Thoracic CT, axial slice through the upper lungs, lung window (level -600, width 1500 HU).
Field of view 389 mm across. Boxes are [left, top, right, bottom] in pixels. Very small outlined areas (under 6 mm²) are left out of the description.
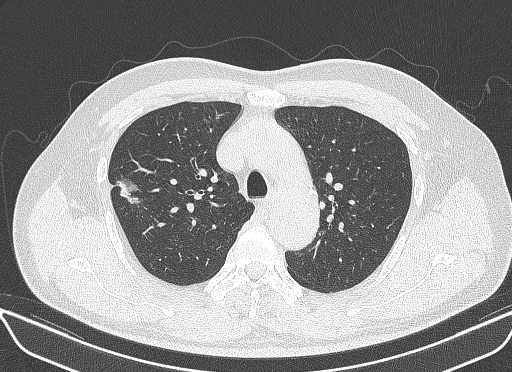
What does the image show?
A lesion is seen in the upper right lung, surrounded by aerated lung; it measures about 23 by 16 mm here. Primary lung cancer should be considered.
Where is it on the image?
Position: [117, 179, 140, 204].